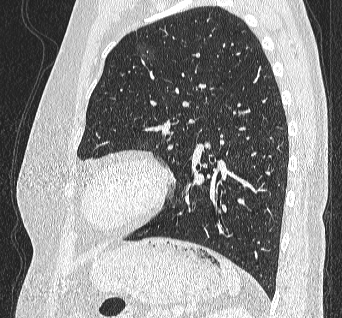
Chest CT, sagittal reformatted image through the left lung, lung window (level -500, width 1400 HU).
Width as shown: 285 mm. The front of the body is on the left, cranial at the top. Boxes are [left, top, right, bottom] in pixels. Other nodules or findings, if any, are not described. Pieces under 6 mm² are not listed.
The outlined tumor is cut in two separate parts on this plane. The tumor lies in the upper left lung, surrounded by aerated lung, toward the front. Part 1 measures about 1.1 x 1.0 cm. Part 2 measures about 7 by 7 mm. This plane passes near the tumor's edge. Part 1. It lies within [136, 43, 147, 54]. Part 2. Position: [144, 56, 149, 61].